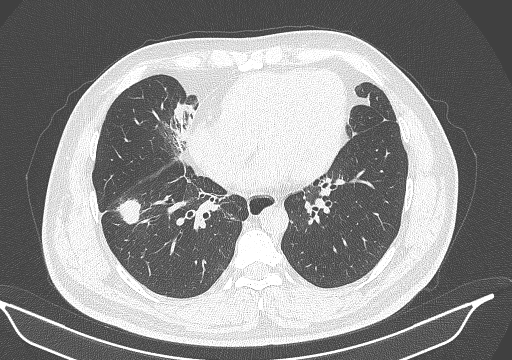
CT of the chest, 4 axial slices from top to bottom, lung window (level -650, width 1500 HU).
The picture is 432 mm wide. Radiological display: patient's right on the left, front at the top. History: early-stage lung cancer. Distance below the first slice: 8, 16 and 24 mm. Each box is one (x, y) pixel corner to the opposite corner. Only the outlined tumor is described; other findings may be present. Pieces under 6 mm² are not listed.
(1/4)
This slice shows a lesion in the lower right lung, surrounded by aerated lung, about 23 by 23 mm.
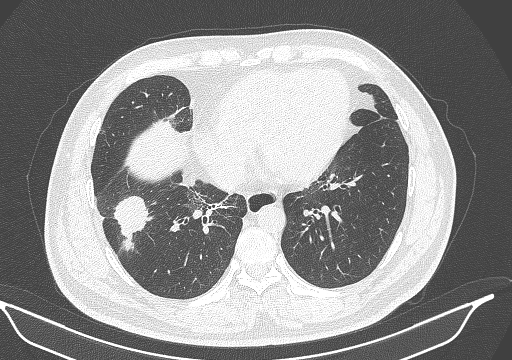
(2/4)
It measures about 36 by 31 mm on this slice.
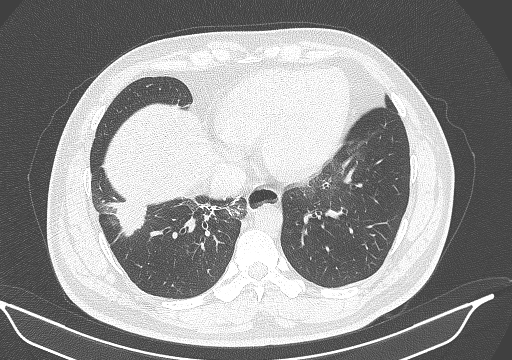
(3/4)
Solid mass in the lower right lung, about 33 x 28 mm in this plane.
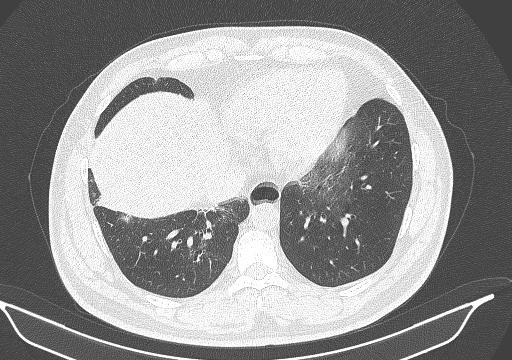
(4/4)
The lesion measures about 9 by 6 mm here. The tumor is larger on the slices above. Location on the image: (125, 214) to (134, 220).
Summary: The solid mass measures 36 x 31 mm at its widest and spans 31 mm craniocaudally. In keeping with the known early-stage lung cancer.